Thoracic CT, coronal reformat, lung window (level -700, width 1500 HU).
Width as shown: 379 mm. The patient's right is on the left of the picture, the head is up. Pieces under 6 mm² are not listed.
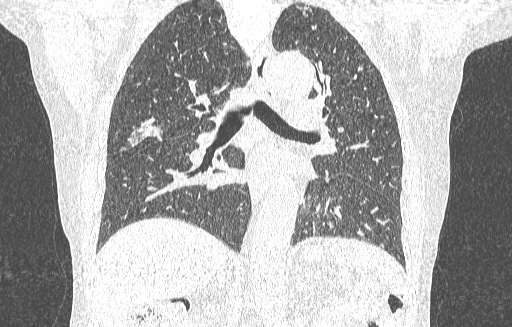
FINDINGS: There is a nodule within the mid right lung, with aerated lung around it, measuring about 28 by 17 mm on this plane.
Conclusion: Concerning for primary lung cancer.